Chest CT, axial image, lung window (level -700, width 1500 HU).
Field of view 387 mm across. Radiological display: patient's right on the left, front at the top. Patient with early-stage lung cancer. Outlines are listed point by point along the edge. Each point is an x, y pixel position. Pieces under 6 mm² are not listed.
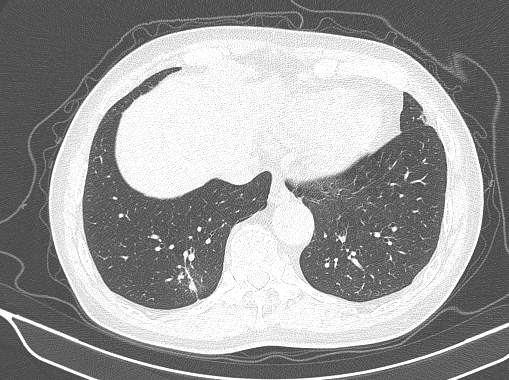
- Findings: A nodule is seen in the lower right lung, surrounded by aerated lung, posteriorly; it measures about 12 x 9 mm here. The tumor is larger on the slices above.
- Position: Its edge follows (192, 276) (196, 282) (197, 281) (196, 278) (197, 277) (198, 278) (197, 280) (198, 287) (191, 290) (188, 285) (190, 283) (191, 280) (190, 278).